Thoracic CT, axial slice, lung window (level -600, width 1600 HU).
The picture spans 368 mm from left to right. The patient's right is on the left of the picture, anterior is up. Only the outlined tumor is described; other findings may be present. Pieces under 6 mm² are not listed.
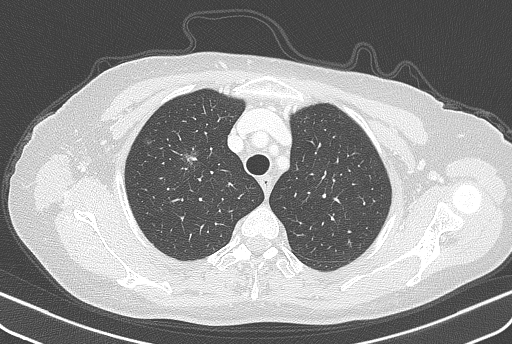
Findings: There is a nodule within the upper right lung, with aerated lung around it, measuring about 1.6 x 1.5 cm on this slice.
IMPRESSION: Suspicious for primary lung cancer.